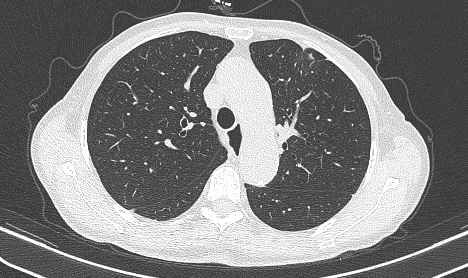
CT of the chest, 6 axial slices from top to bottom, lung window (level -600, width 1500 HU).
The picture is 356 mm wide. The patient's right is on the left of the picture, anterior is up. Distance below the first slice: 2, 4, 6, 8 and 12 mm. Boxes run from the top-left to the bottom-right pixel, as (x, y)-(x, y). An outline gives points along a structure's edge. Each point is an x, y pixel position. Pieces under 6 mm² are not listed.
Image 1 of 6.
This slice shows a nodule within the left lung, with aerated lung around it, toward the front, about 12 x 6 mm. The tumor is larger on the slices below. It lies within (295, 61)-(309, 68).
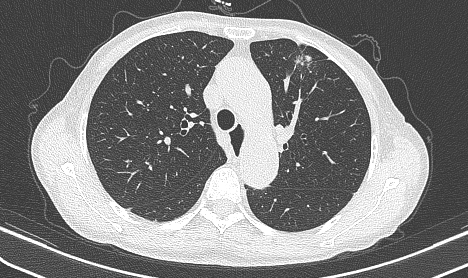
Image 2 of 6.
The nodule measures about 15 by 14 mm here. Its outline runs through (295, 54) (300, 55) (302, 57) (305, 55) (304, 56) (306, 58) (304, 60) (306, 62) (309, 62) (311, 60) (309, 64) (301, 68) (298, 72) (295, 70) (294, 63) (292, 61) (294, 58) (293, 56).
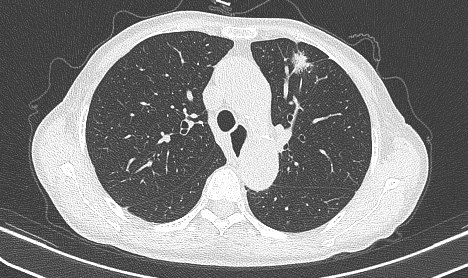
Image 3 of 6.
At this level it is about 19 x 17 mm. Position: (290, 51)-(312, 73).
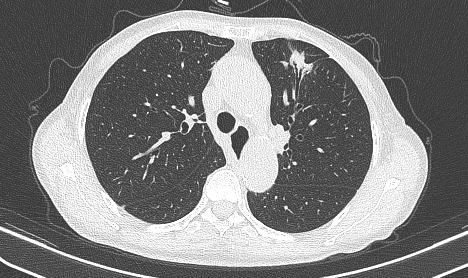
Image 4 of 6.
At this level it is about 23 x 17 mm. Position: (289, 50)-(313, 77).
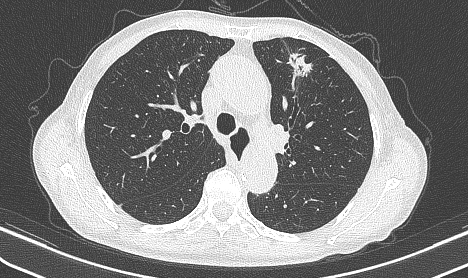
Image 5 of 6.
The nodule measures about 23 x 16 mm here. Location on the image: (288, 51)-(312, 78).
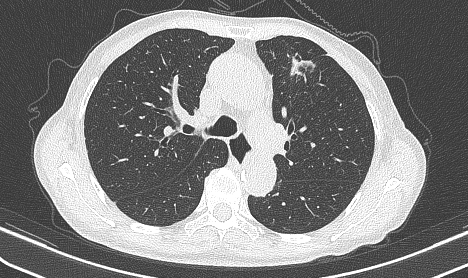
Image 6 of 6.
The nodule measures about 18 x 14 mm here. Location on the image: (292, 58)-(313, 75).
Conclusion: Nodule measuring 23 by 17 mm on its widest slice and 14 mm from top to bottom, volume about 2.6 mL. Concerning for primary lung cancer.